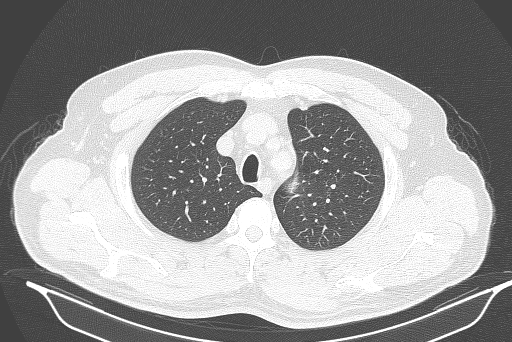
Chest CT, transverse slice at the level of the upper lung zones, lung window settings.
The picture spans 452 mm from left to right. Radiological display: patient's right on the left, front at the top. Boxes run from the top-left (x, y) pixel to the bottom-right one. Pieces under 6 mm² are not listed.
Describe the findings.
Nodule in the upper left lung, surrounded by aerated lung, about 11 x 10 mm in this plane. This slice lies near the lower end of the tumor.
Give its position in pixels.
Its bounding box is (326, 183) to (335, 194).